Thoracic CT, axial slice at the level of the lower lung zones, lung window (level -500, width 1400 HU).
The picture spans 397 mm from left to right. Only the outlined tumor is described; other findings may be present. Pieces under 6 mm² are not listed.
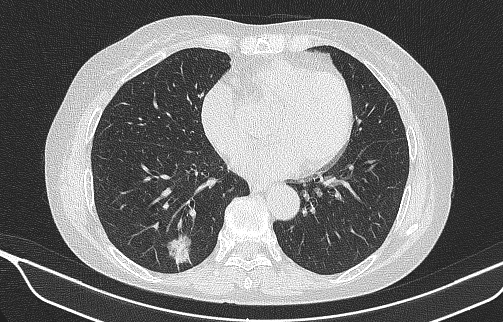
There is a nodule in the lower right lung, surrounded by aerated lung, toward the back, measuring about 26 x 23 mm on this slice. Suspicious for primary lung cancer.